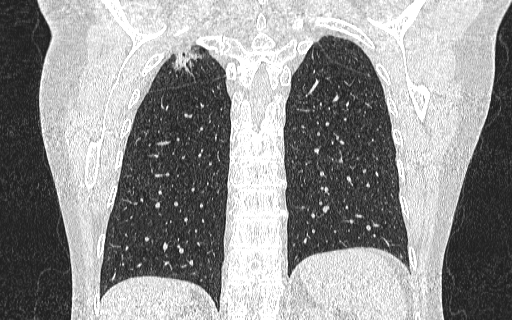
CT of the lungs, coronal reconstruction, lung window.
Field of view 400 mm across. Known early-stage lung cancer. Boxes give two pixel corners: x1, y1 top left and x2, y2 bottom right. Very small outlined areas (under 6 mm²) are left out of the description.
Description: There is a lesion within the upper right lung, measuring about 25 x 20 mm on this plane. Position: x1=172 y1=47 x2=201 y2=72.
Summary: In keeping with the known early-stage lung cancer.